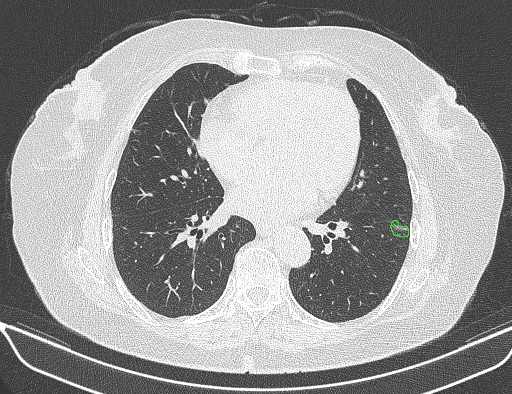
CT of the lungs, axial image, lung window (level -600, width 1500 HU).
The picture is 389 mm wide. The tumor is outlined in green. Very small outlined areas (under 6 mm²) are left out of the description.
Findings: A nodule is seen in the left lung; it measures about 15 x 10 mm here.
Impression: Concerning for primary lung cancer.